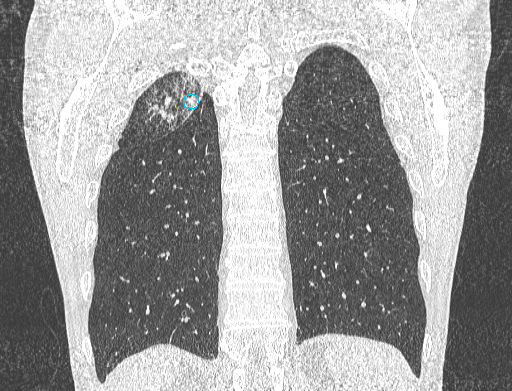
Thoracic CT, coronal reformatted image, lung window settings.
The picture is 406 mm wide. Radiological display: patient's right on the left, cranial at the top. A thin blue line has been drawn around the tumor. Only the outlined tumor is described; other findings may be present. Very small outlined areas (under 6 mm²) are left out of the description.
On this image: There is a lesion within the upper right lung, with aerated lung around it, measuring about 12 by 11 mm on this plane. Only the margin of the tumor lies in this plane.